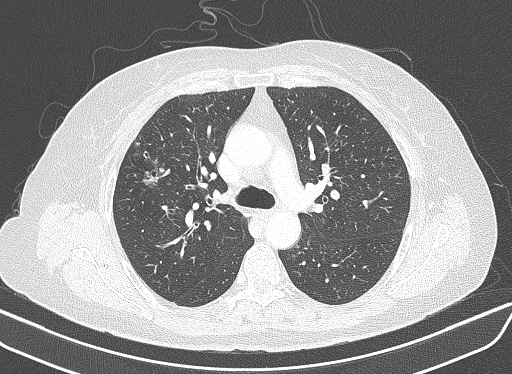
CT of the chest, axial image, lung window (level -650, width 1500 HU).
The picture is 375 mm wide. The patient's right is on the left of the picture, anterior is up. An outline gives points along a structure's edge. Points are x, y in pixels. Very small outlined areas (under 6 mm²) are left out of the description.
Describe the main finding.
A nodule is seen within the right lung, with aerated lung around it; it measures about 1.5 x 1.3 cm here. Concerning for primary lung cancer.
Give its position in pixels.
Its outline runs through 153,170 156,171 160,181 159,183 155,184 154,185 155,187 152,189 150,187 151,185 150,184 145,183 144,175 145,173.